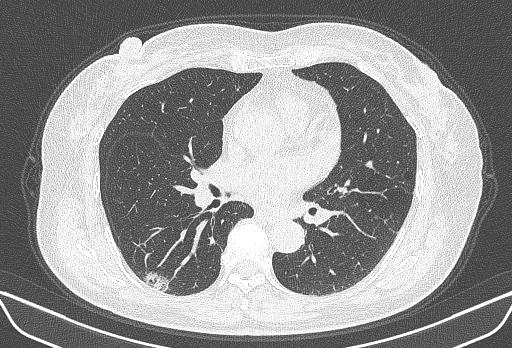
Chest CT, axial image through the mid lungs, lung window (level -650, width 1500 HU).
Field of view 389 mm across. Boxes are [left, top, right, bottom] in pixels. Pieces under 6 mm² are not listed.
Nodule in the mid right lung, toward the back, about 21 x 13 mm in this plane. Location on the image: [145, 270, 170, 290]. Concerning for primary lung cancer.